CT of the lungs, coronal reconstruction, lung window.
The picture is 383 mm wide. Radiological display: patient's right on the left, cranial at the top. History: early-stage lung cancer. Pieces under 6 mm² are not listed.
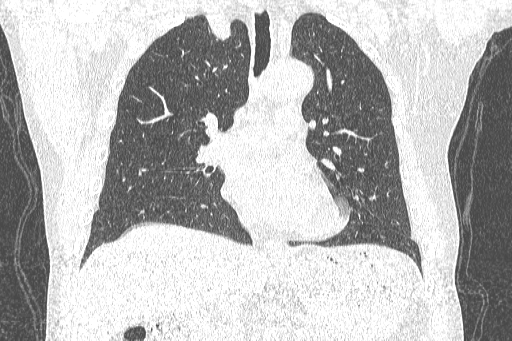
Pure ground-glass nodule in the upper right lung, about 2.0 x 1.6 cm in this plane. This is the known early-stage lung cancer.